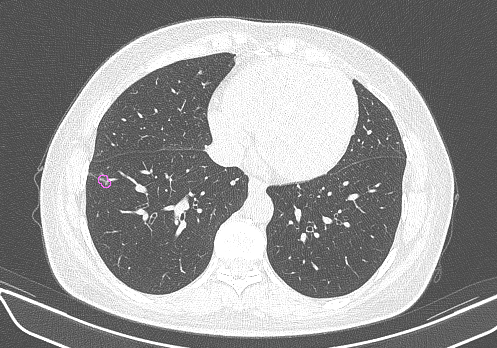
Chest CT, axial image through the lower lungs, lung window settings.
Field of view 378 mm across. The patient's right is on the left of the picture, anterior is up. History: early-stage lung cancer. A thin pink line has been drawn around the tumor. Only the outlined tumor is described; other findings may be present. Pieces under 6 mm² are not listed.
On this image: There is a nodule in the lower right lung, surrounded by aerated lung, measuring about 10 x 7 mm on this slice.
Impression: In keeping with the known early-stage lung cancer.